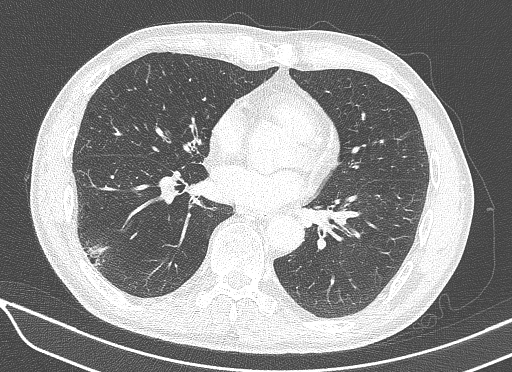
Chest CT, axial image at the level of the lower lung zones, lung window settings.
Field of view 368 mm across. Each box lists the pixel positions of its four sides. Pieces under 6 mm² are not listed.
This slice shows a nodule within the lower right lung, with aerated lung around it, toward the back, about 1.5 x 1.1 cm. Its bounding box is left=95, top=243, right=111, bottom=260. Primary lung cancer should be considered.